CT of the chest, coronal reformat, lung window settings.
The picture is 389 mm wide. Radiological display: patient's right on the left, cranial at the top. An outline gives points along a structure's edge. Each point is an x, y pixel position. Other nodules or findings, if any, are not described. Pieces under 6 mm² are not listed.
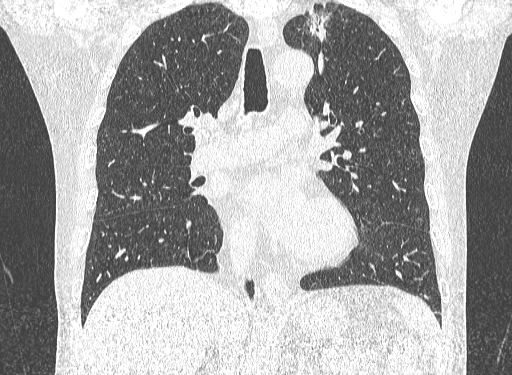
- Findings: This plane shows a nodule within the upper left lung, with aerated lung around it, about 27 by 24 mm.
- Position: Its edge follows (312, 11) (315, 11) (317, 13) (321, 11) (328, 12) (329, 18) (328, 38) (327, 41) (323, 42) (323, 44) (318, 44) (317, 41) (310, 40) (308, 37) (303, 35) (302, 22) (307, 19) (309, 14).
- Impression: Suspicious for primary lung cancer.